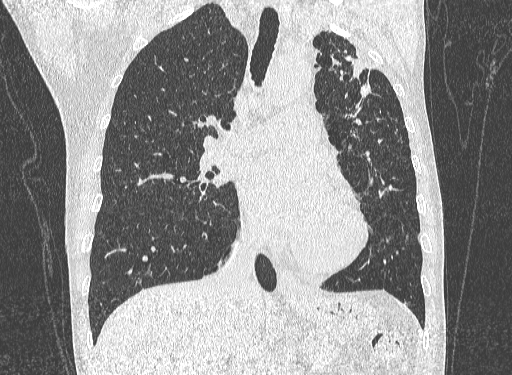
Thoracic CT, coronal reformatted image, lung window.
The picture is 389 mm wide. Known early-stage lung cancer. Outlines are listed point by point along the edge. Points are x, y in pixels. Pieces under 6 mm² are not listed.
- Findings: There is a nodule in the lower right lung, surrounded by aerated lung, measuring about 17 by 10 mm on this plane.
- Position: Its edge follows 149,267 152,267 153,269 152,273 149,275 148,278 146,277 145,278 144,282 137,283 136,282 137,272 139,272 141,276 145,276.
- Impression: In keeping with the known early-stage lung cancer.